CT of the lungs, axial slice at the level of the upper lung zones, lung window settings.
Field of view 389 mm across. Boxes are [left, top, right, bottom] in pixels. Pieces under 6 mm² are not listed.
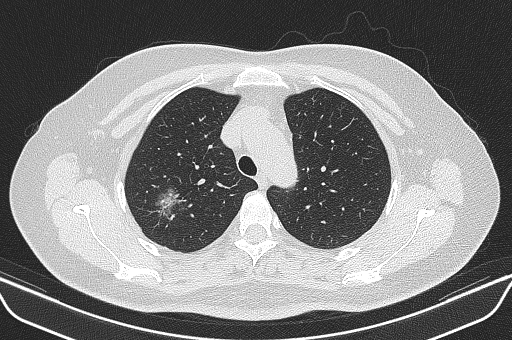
A nodule is seen in the upper right lung, surrounded by aerated lung, toward the back; it measures about 26 by 21 mm here. Its bounding box is [156, 189, 181, 222]. Primary lung cancer should be considered.